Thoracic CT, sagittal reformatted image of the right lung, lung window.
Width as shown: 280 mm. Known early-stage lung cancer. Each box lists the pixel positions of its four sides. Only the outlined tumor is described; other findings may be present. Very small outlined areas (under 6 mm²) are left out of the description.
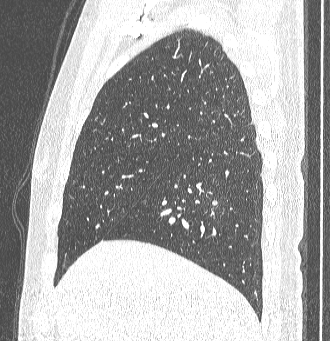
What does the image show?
There is a nodule within the right lung, with aerated lung around it, toward the back, measuring about 8 by 8 mm on this plane. This plane passes near the tumor's edge.
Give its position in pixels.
Its bounding box is left=211, top=198, right=219, bottom=205.